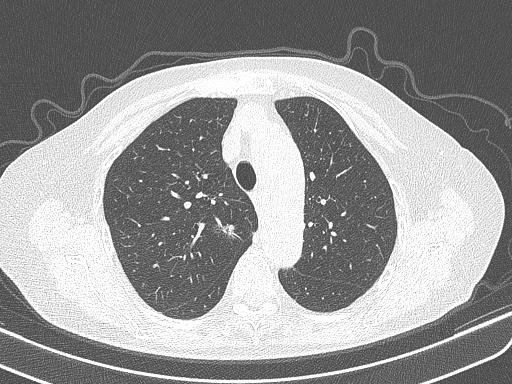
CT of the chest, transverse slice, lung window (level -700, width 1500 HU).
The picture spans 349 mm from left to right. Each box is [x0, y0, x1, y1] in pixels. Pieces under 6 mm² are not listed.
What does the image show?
Nodule in the upper right lung, about 1.9 x 1.0 cm in this plane. Primary lung cancer should be considered.
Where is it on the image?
Its bounding box is [212, 222, 237, 236].